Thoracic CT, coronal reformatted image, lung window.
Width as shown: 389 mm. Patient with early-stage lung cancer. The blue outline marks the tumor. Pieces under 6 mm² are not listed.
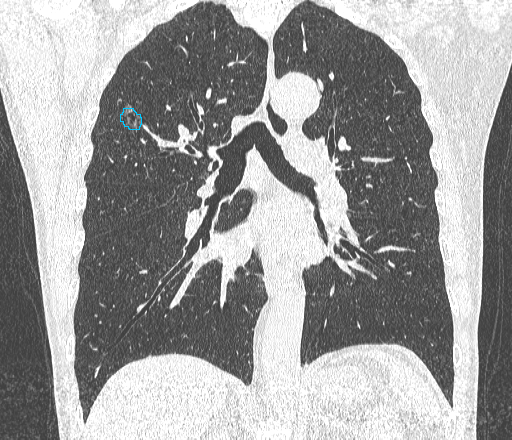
{"findings": "There is a nodule within the upper right lung, with aerated lung around it, measuring about 19 x 14 mm on this plane.", "impression": "This is the known early-stage lung cancer."}